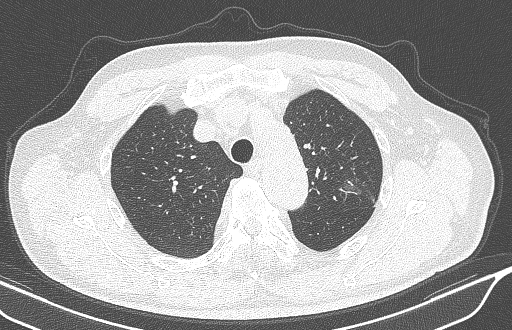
Chest CT, axial slice through the upper lungs, lung window (level -650, width 1500 HU).
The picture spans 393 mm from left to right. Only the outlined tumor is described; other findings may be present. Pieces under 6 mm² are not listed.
A nodule is seen in the upper left lung, surrounded by aerated lung; it measures about 20 by 15 mm here. Suspicious for primary lung cancer.